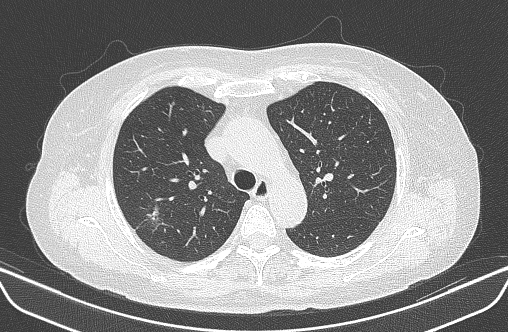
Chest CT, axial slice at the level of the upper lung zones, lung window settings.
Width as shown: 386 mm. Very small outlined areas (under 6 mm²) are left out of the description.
FINDINGS: A nodule is seen in the upper right lung, surrounded by aerated lung, posteriorly; it measures about 16 x 15 mm here.
Impression: Suspicious for primary lung cancer.